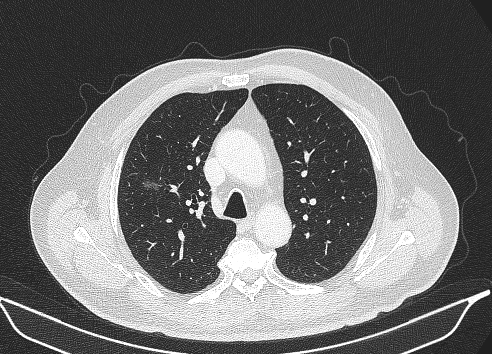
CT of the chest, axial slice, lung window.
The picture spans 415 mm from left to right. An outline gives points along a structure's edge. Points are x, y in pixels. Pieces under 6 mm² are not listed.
- Findings: Nodule within the right lung, with aerated lung around it, about 15 by 11 mm in this plane.
- Position: Its outline runs through (146, 180) (148, 182) (154, 181) (156, 182) (157, 186) (159, 183) (162, 184) (161, 186) (158, 187) (159, 190) (157, 193) (155, 193) (153, 191) (152, 186) (146, 186) (145, 184) (147, 182).
- Impression: Concerning for primary lung cancer.